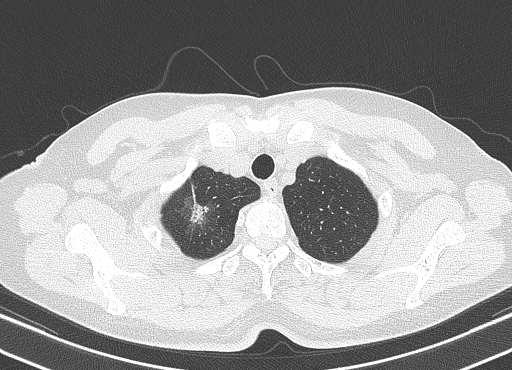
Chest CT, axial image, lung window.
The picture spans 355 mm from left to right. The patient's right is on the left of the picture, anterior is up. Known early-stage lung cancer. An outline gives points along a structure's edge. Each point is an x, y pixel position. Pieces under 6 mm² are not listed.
On this image: There is a nodule in the upper right lung, surrounded by aerated lung, measuring about 2.6 x 2.5 cm on this slice. Outline: 195,196 199,198 198,202 205,202 209,205 213,203 215,205 215,212 210,216 212,225 208,229 201,226 192,227 187,221 182,219 186,212 183,207 187,204 187,201 194,203 195,201 193,198.
IMPRESSION: This is the known early-stage lung cancer.